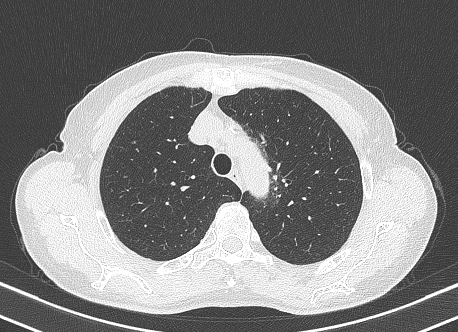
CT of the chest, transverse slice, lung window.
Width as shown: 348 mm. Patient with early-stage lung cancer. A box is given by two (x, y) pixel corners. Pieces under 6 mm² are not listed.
Description: A lesion is seen in the upper left lung, surrounded by aerated lung; it measures about 6 by 6 mm here. The tumor is larger on the slices above. Its bounding box is (273, 196)-(278, 202).